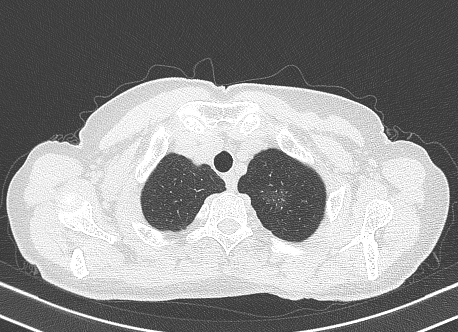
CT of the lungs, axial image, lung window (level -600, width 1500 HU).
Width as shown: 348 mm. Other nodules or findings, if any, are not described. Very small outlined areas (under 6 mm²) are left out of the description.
- Findings: Mass in the upper left lung, about 32 x 32 mm in this plane.
- Impression: Concerning for primary lung cancer.